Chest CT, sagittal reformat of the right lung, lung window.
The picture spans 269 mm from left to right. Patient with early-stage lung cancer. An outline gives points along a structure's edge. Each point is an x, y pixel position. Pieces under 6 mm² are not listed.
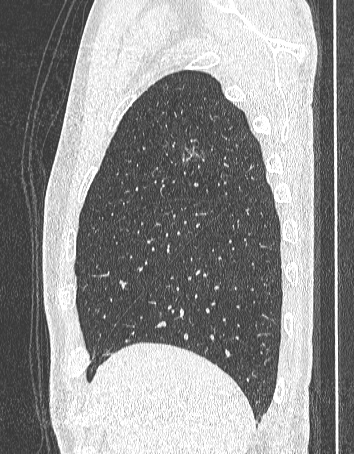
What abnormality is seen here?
Nodule within the mid right lung, with aerated lung around it, about 2.2 x 1.7 cm in this plane. In keeping with the known early-stage lung cancer.
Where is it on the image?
Its edge follows 193,145 200,147 202,150 203,149 206,150 207,153 204,155 203,161 192,160 188,166 185,166 182,160 184,149 185,147 188,147 189,149.